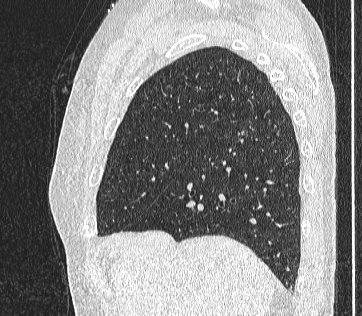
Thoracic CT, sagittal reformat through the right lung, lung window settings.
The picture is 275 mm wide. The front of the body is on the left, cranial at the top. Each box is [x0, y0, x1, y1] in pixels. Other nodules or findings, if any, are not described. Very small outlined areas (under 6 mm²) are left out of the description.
Two separate areas of tumor are outlined on this plane. The tumor lies within the mid right lung, with aerated lung around it, toward the back. Part 1 measures about 11 x 8 mm. Part 2 measures about 9 by 8 mm. Part 1. Location on the image: [244, 118, 252, 131]. Part 2. It lies within [236, 126, 244, 137]. Primary lung cancer should be considered.